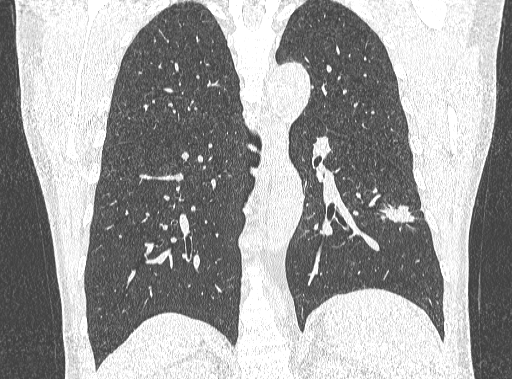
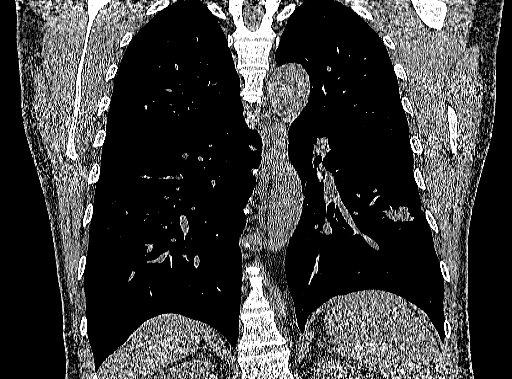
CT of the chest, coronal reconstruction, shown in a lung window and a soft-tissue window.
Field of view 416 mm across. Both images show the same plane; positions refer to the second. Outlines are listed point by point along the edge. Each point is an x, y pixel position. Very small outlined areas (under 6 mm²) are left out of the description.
A solid nodule is seen in the left lung, surrounded by aerated lung; it measures about 26 by 20 mm here. Its outline runs through 393,199 398,199 400,202 404,203 404,205 407,207 407,209 409,210 411,214 412,218 411,222 399,222 395,224 392,221 389,221 388,217 385,216 384,214 385,207. Primary lung cancer should be considered.